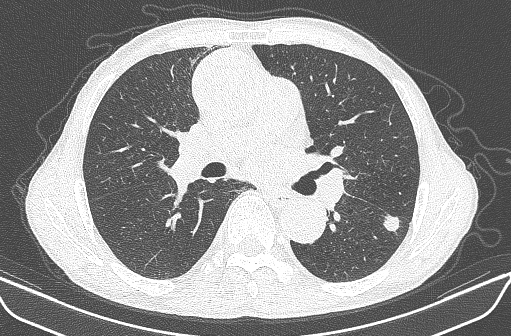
CT of the lungs, axial image through the mid lungs, lung window settings.
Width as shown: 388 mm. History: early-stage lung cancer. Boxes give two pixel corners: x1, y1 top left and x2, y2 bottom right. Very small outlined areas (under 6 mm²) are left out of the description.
Findings: There is a solid nodule within the mid left lung, with aerated lung around it, toward the back, measuring about 14 x 13 mm on this slice. Location on the image: x1=384 y1=214 x2=399 y2=230.
Impression: In keeping with the known early-stage lung cancer.